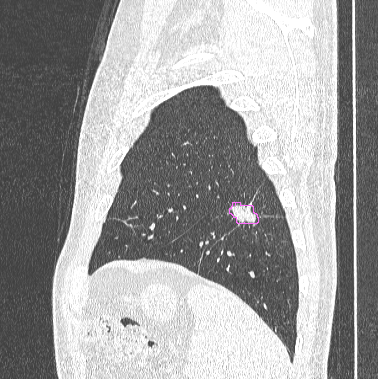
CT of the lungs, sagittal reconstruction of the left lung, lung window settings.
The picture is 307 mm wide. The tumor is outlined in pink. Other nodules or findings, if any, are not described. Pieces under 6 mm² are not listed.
There is a solid nodule within the left lung, with aerated lung around it, measuring about 2.5 x 1.8 cm on this plane. Concerning for primary lung cancer.